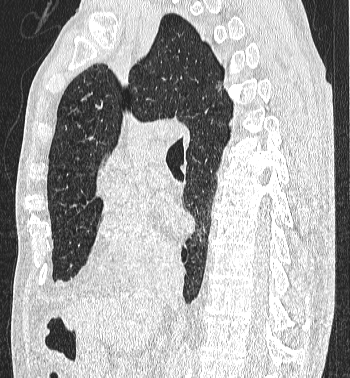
Chest CT, sagittal reformatted image through the right lung, lung window.
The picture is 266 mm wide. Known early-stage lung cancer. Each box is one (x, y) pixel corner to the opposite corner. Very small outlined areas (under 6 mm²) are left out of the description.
A nodule is seen in the upper right lung, toward the back; it measures about 12 x 6 mm here. Only the margin of the tumor lies in this plane. Position: (216, 79) to (222, 94).